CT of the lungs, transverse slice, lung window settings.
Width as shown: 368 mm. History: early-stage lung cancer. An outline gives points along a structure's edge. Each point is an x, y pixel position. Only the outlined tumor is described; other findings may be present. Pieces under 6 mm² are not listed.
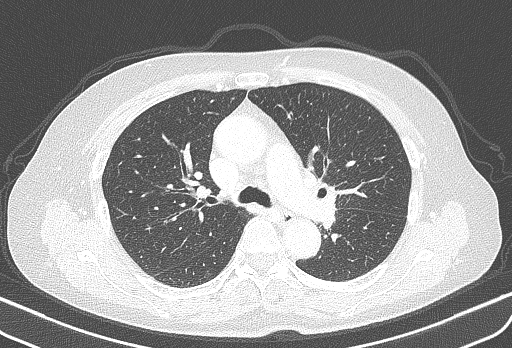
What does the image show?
A lesion is seen within the left lung; it measures about 4 by 4 mm here. The tumor is larger on the slices above.
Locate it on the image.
Outline: (334, 192) (337, 192) (337, 195) (334, 195).